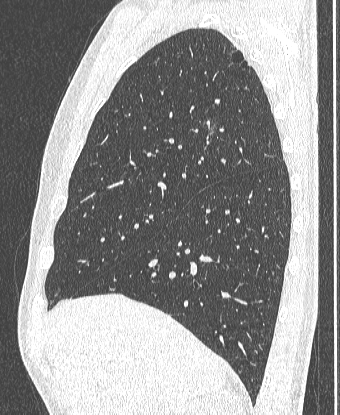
Thoracic CT, sagittal reformat of the right lung, lung window (level -650, width 1500 HU).
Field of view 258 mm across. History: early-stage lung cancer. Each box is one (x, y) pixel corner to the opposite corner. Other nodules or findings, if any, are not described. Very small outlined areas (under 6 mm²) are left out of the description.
On this image: This plane shows a nodule within the right lung, with aerated lung around it, about 1.3 x 1.0 cm. This plane passes near the tumor's edge. Its bounding box is (203, 121) to (217, 131).